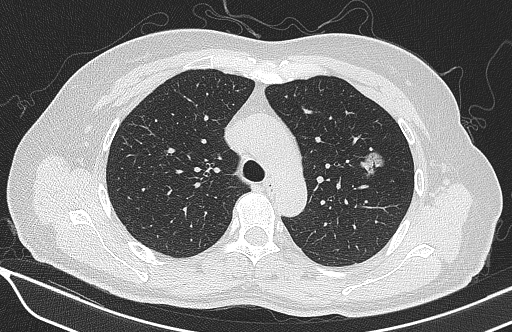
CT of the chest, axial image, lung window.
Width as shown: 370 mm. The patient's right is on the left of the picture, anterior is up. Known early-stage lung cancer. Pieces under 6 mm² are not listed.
This slice shows a nodule within the left lung, with aerated lung around it, about 2.0 x 1.5 cm. In keeping with the known early-stage lung cancer.